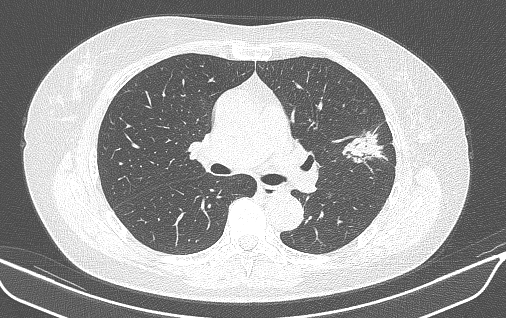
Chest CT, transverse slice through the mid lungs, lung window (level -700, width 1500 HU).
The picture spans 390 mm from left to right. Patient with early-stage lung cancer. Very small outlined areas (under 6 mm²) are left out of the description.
A solid mass is seen within the mid left lung, with aerated lung around it; it measures about 32 by 25 mm here. In keeping with the known early-stage lung cancer.